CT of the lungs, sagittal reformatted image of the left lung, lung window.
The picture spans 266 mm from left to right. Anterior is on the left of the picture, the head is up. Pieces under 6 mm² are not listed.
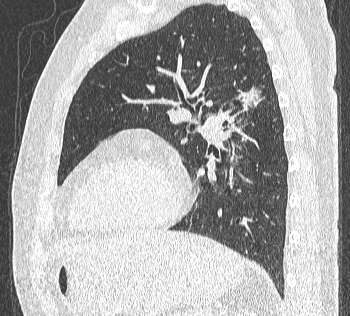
This plane shows a solid nodule within the left lung, with aerated lung around it, toward the back, about 23 x 18 mm. Primary lung cancer should be considered.